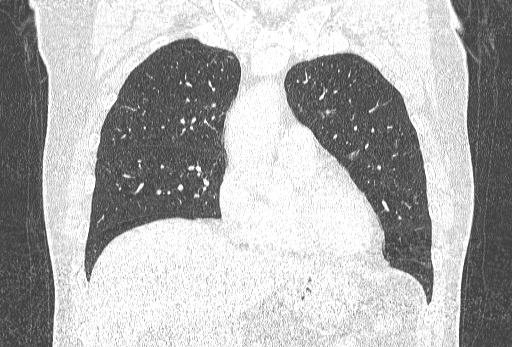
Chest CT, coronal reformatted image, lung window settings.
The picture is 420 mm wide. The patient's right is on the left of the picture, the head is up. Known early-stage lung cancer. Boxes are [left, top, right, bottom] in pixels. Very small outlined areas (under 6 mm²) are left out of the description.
On this image: There is a nodule within the mid left lung, with aerated lung around it, measuring about 13 x 9 mm on this plane. Its bounding box is [348, 148, 359, 161].
Impression: This is the known early-stage lung cancer.